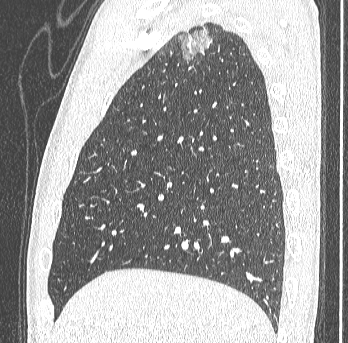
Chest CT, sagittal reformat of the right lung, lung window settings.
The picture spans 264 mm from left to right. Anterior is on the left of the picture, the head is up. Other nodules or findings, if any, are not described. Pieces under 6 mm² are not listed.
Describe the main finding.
Mass in the upper right lung, about 32 x 26 mm in this plane. Suspicious for primary lung cancer.